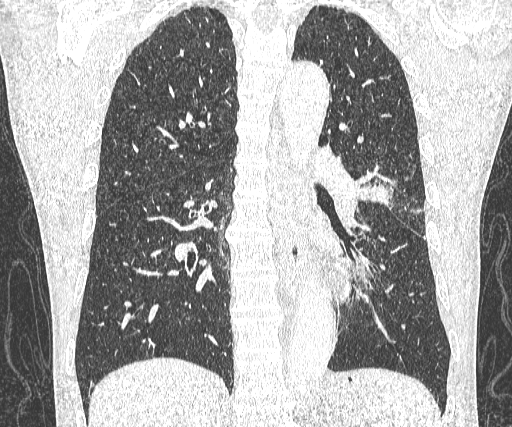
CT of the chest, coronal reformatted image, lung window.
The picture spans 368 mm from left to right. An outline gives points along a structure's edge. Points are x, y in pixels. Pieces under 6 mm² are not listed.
Description: Lesion within the mid left lung, about 27 x 15 mm in this plane. This plane passes near the tumor's edge. Its edge follows 366,182 368,182 371,186 374,186 375,184 383,185 385,190 388,192 387,201 385,202 362,201 359,197 352,197 352,191 355,186 364,186.